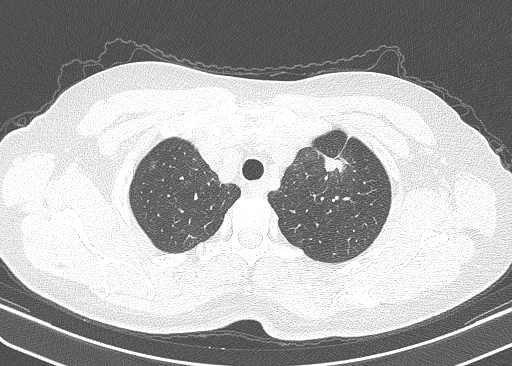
CT of the chest, axial image at the level of the upper lung zones, lung window.
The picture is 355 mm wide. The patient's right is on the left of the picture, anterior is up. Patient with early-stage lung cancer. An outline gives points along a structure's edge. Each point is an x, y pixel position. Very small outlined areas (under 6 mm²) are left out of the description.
FINDINGS: Two separate areas of tumor are outlined on this slice. The tumor lies in the upper left lung, surrounded by aerated lung, toward the front. Part 1 measures about 19 by 14 mm. Part 2 measures about 4 x 4 mm. Part 1. Its edge follows 336,154 338,157 341,157 341,165 344,167 344,170 338,171 338,169 335,168 334,170 327,171 322,156 326,155 329,158 335,158. Part 2. Its outline runs through 326,173 329,173 329,176 326,176.
Summary: This is the known early-stage lung cancer.